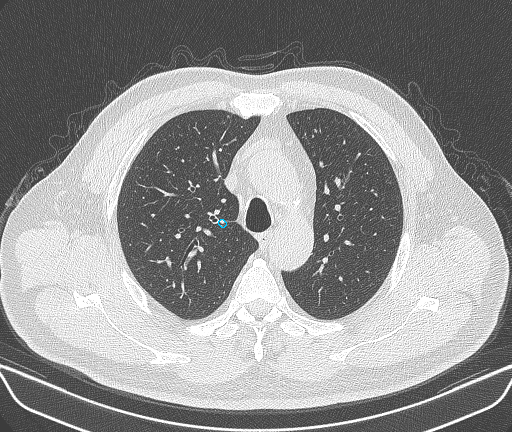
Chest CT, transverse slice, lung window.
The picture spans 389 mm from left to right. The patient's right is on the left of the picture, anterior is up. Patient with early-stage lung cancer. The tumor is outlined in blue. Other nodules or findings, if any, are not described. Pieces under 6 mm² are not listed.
On this image: Nodule within the upper right lung, about 6 x 5 mm in this plane. This slice lies near the lower end of the tumor.